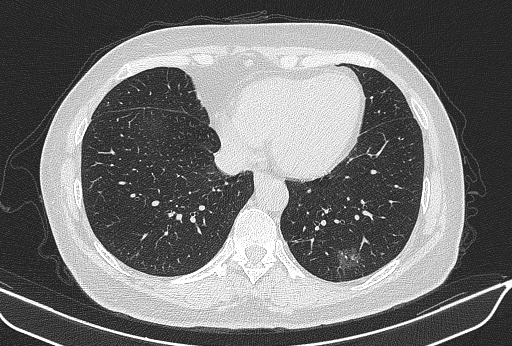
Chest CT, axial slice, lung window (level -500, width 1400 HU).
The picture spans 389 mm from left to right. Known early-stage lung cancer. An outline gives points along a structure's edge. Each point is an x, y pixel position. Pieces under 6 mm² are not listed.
Findings: A nodule is seen within the lower left lung, with aerated lung around it, posteriorly; it measures about 23 x 22 mm here. Outline: 352,247 354,248 358,247 363,254 359,256 361,259 359,263 360,264 359,268 348,269 339,267 338,265 339,262 337,258 338,255 335,251 337,249 339,250 350,249.
IMPRESSION: This is the known early-stage lung cancer.